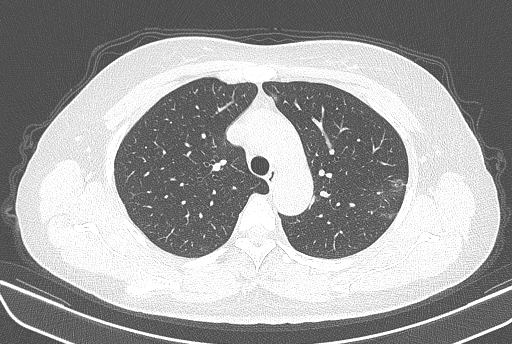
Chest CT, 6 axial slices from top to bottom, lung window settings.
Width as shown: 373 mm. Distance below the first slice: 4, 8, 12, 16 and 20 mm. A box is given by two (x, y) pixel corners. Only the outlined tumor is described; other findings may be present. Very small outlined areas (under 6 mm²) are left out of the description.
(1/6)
This slice shows a mass in the upper left lung, about 3.1 x 2.0 cm. Its bounding box is (375, 178)-(405, 212).
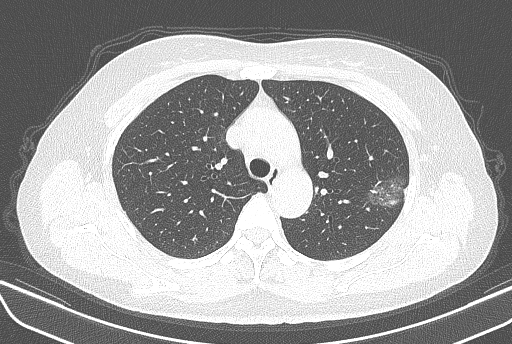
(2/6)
This slice shows a mass in the upper left lung, about 31 x 26 mm. Location on the image: (368, 175)-(405, 211).
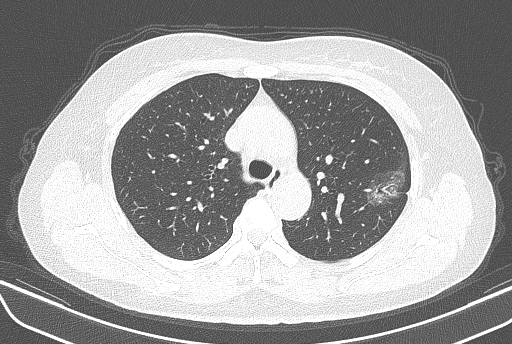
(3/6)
Mass in the upper left lung, surrounded by aerated lung, about 35 x 22 mm in this plane. Its bounding box is (367, 170)-(404, 210).
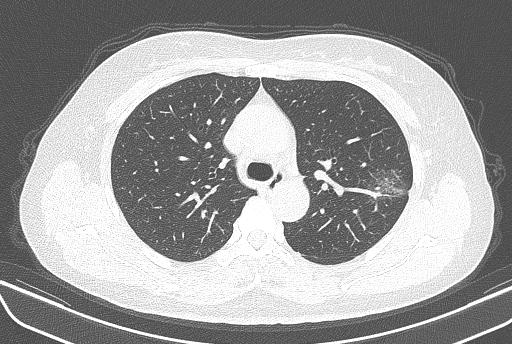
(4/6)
At this level it is about 3.4 x 2.6 cm. Its bounding box is (367, 169)-(404, 207).
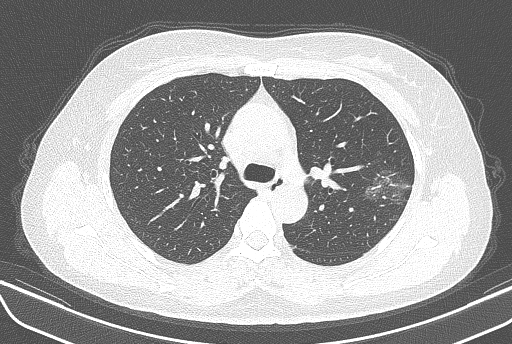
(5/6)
This slice shows a lesion within the left lung, with aerated lung around it, about 2.8 x 2.4 cm. Its bounding box is (366, 171)-(402, 201).
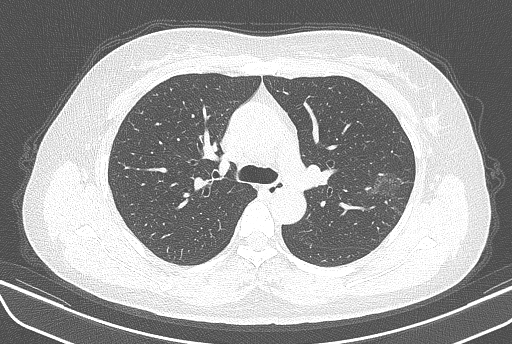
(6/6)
It measures about 23 x 20 mm on this slice. Position: (370, 175)-(397, 197).
Summary: Mass measuring 34 x 26 mm on its widest slice and 29 mm from top to bottom, volume about 11 mL. Suspicious for primary lung cancer.